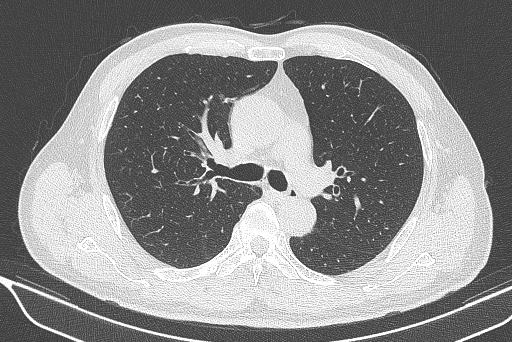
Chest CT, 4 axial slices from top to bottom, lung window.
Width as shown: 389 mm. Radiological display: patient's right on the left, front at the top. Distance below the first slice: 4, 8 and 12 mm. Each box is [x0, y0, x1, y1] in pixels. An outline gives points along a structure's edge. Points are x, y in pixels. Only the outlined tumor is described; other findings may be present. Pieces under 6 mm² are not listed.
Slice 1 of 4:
There is a nodule in the right lung, toward the front, measuring about 1.9 x 1.5 cm on this slice. Its edge follows 220,92 224,96 226,94 231,95 233,93 238,93 240,95 238,98 234,100 232,99 228,103 230,106 226,109 227,111 225,113 222,110 226,107 226,104 224,103 222,107 219,102 222,98 218,95.
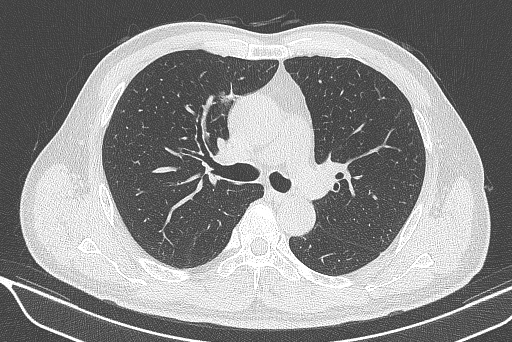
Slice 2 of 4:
This slice shows a nodule in the mid right lung, toward the front, about 23 x 16 mm. Its edge follows 231,90 234,90 240,96 236,98 230,104 230,106 226,109 227,111 225,114 221,116 217,112 219,109 219,105 216,98 219,92 222,91 227,93.
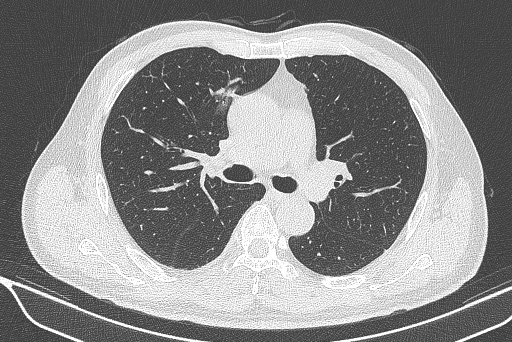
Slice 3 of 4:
The nodule measures about 2.7 x 1.5 cm here. Location on the image: [216, 85, 238, 117].
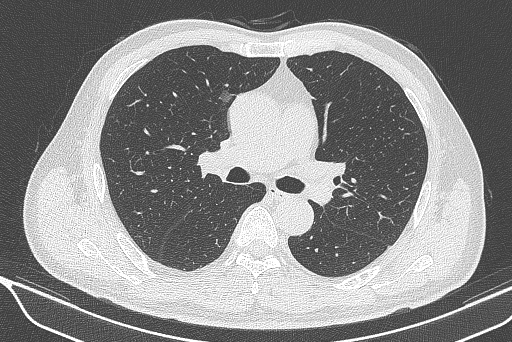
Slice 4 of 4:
At this level it is about 18 by 13 mm. Its bounding box is [218, 87, 235, 109].
Summary: Nodule measuring 27 by 15 mm on its widest slice and 21 mm from top to bottom, volume about 3.1 mL. Primary lung cancer should be considered.